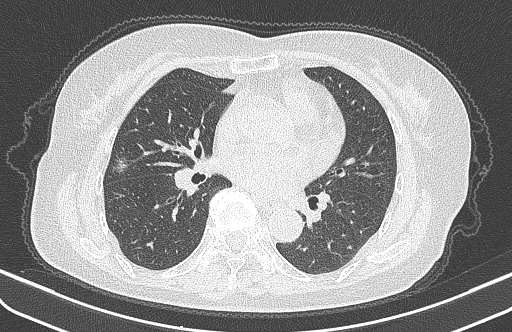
Thoracic CT, axial image, lung window settings.
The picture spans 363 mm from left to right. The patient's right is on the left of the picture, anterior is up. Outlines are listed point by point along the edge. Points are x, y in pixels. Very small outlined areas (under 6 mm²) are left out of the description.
On this image: This slice shows a nodule in the right lung, surrounded by aerated lung, about 14 x 11 mm. Outline: 122,157 127,158 128,167 126,171 119,173 114,171 113,165 117,159.
Impression: Concerning for primary lung cancer.